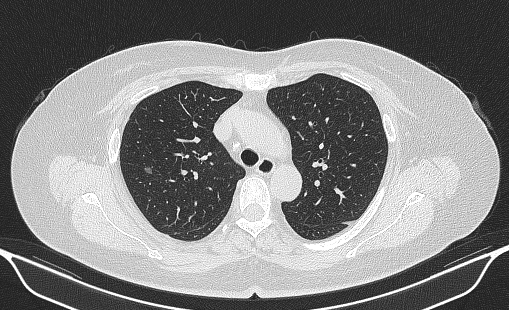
Thoracic CT, series of 5 axial images, cranial to caudal, lung window.
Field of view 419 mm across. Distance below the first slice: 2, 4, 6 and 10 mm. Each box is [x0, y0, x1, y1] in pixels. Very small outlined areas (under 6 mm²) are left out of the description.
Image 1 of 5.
A nodule is seen within the upper right lung, with aerated lung around it; it measures about 10 by 7 mm here. It lies within [145, 166, 153, 175].
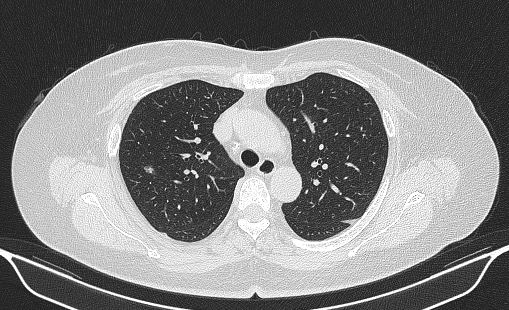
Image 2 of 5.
The nodule measures about 12 by 8 mm here. Its bounding box is [143, 166, 155, 174].
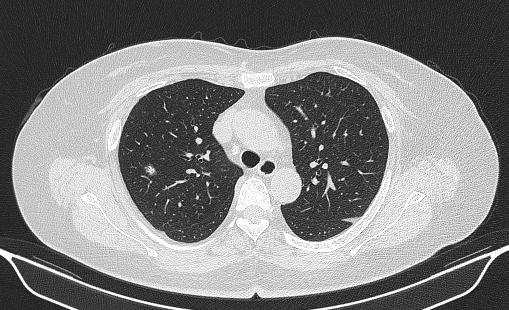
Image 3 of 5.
The nodule measures about 1.2 x 1.0 cm here. Position: [145, 164, 155, 176].
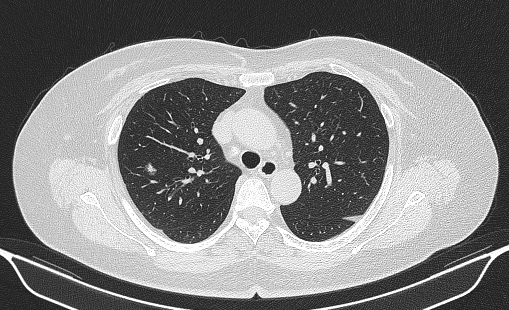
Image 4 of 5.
It measures about 12 by 9 mm on this slice. Its bounding box is [145, 163, 156, 175].
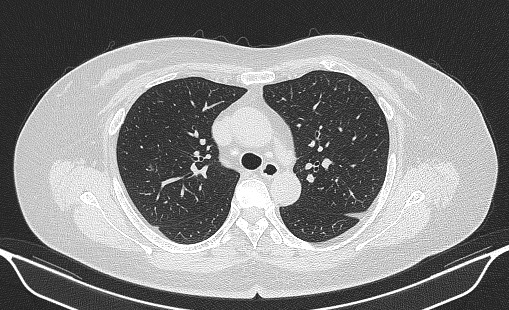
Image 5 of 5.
It measures about 8 by 6 mm on this slice. Location on the image: [147, 165, 154, 172].
Conclusion: Nodule measuring 12 x 10 mm on its widest slice and 15 mm from top to bottom, volume about 0.7 mL. Suspicious for primary lung cancer.